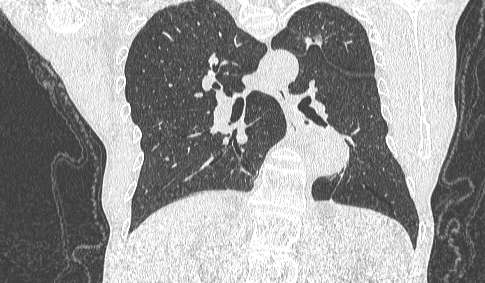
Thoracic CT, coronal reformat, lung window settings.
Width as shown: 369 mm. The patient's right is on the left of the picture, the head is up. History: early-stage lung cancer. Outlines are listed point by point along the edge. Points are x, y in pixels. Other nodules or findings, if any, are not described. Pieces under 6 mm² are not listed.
This plane shows a nodule within the upper left lung, with aerated lung around it, about 15 x 12 mm. Its outline runs through 308,36 321,36 322,37 321,45 319,45 317,48 308,49 306,45 304,44 304,38. This is the known early-stage lung cancer.